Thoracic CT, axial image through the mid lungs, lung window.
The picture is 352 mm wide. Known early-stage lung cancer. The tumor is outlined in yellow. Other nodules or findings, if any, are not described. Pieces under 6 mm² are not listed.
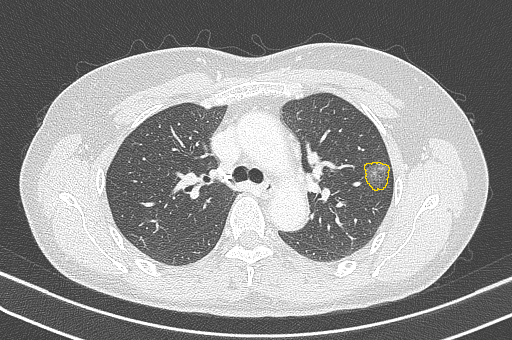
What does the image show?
There is a nodule in the mid left lung, surrounded by aerated lung, measuring about 20 by 18 mm on this slice. This is the known early-stage lung cancer.